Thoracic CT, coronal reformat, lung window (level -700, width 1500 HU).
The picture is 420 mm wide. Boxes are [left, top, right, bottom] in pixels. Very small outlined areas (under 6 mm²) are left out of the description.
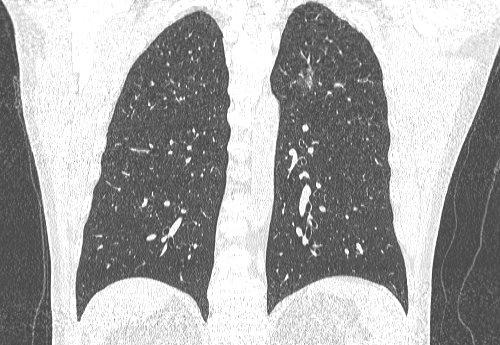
On this image: A nodule is seen within the upper left lung, with aerated lung around it; it measures about 2.1 x 1.9 cm here. Position: [295, 68, 316, 91].
IMPRESSION: Concerning for primary lung cancer.